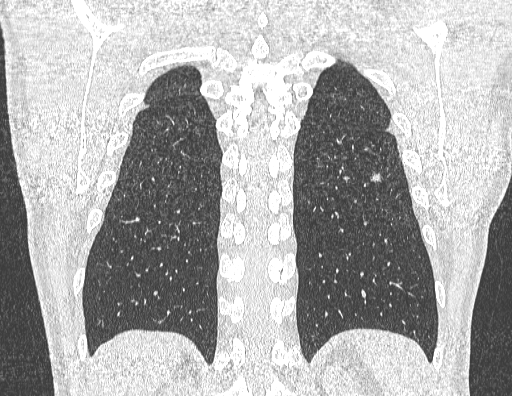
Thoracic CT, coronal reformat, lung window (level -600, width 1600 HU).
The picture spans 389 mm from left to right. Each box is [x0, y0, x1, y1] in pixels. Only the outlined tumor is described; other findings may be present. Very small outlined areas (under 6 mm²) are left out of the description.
{"findings": "There is a nodule within the mid left lung, with aerated lung around it, measuring about 13 x 9 mm on this plane.", "position": "[371, 168, 380, 183].", "impression": "Suspicious for primary lung cancer."}